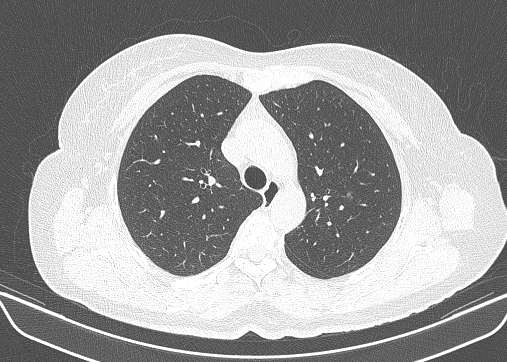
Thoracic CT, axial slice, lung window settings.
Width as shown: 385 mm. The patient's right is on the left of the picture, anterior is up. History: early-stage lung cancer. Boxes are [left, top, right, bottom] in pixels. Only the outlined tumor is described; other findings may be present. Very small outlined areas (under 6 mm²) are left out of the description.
FINDINGS: There is a nodule in the upper left lung, surrounded by aerated lung, measuring about 11 x 6 mm on this slice. Position: [346, 187, 354, 200].
Summary: This is the known early-stage lung cancer.